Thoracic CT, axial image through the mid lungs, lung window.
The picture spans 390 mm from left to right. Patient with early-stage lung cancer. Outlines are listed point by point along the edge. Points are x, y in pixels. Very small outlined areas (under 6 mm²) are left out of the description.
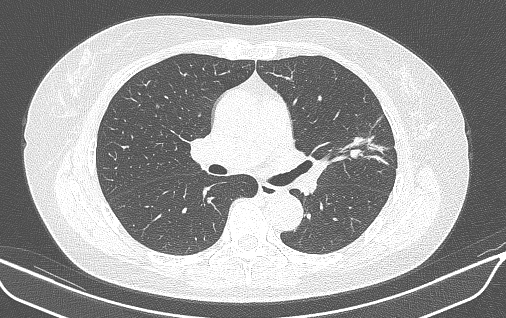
FINDINGS: This slice shows a solid mass within the mid left lung, with aerated lung around it, about 32 by 17 mm. Its outline runs through 367,136 372,136 374,139 372,144 384,147 383,150 371,150 368,152 369,156 360,151 359,154 363,155 363,158 360,158 359,154 358,157 348,159 344,148 350,143 354,144 355,138 365,139.
Summary: In keeping with the known early-stage lung cancer.